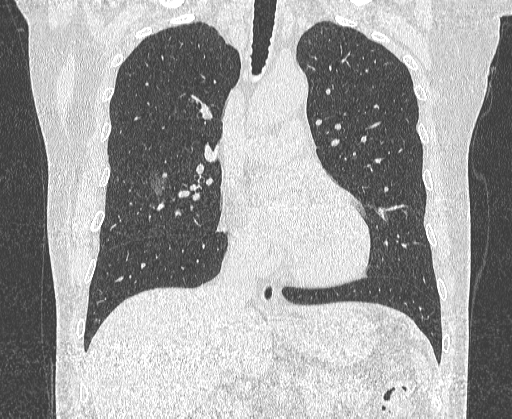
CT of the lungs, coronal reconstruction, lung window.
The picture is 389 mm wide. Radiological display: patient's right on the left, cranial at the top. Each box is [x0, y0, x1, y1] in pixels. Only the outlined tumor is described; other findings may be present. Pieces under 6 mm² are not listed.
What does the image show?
This plane shows a ground-glass nodule within the mid right lung, with aerated lung around it, about 1.9 x 1.6 cm. Concerning for primary lung cancer.
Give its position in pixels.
Location on the image: [151, 172, 167, 195].